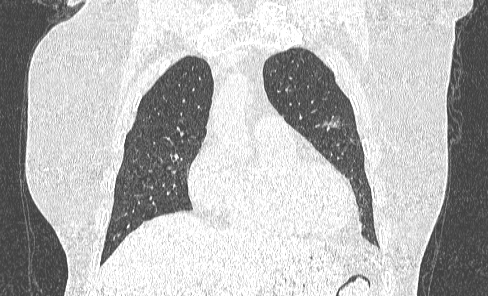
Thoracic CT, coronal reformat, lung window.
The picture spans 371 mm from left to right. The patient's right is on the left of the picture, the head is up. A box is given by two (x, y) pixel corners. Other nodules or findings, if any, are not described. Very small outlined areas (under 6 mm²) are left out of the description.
- Findings: There is a nodule within the mid left lung, with aerated lung around it, measuring about 19 x 11 mm on this plane.
- Position: (320, 116)-(343, 129).
- Impression: Primary lung cancer should be considered.